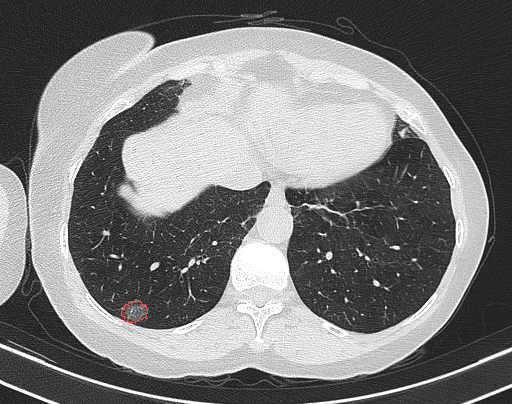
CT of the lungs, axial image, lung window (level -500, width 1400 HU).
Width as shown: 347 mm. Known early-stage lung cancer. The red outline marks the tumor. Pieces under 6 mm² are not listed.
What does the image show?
A pure ground-glass nodule is seen within the lower right lung, toward the back; it measures about 17 by 14 mm here. This is the known early-stage lung cancer.